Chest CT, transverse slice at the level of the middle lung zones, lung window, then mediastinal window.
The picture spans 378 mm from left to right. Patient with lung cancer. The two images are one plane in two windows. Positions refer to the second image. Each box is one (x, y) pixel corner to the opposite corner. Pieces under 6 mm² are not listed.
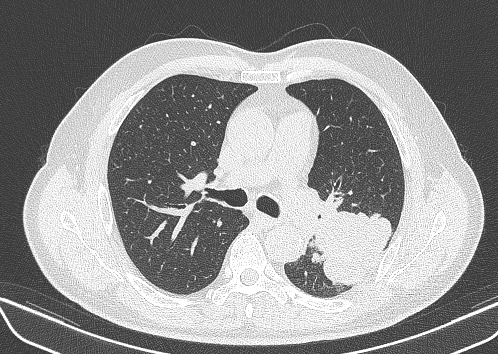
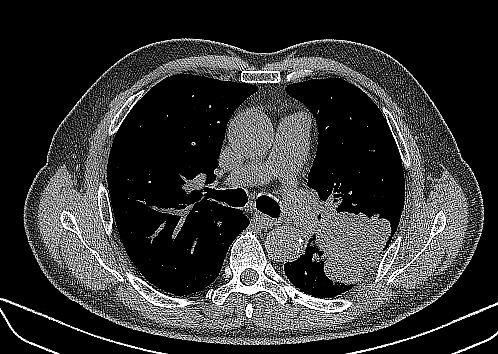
Solid mass within the mid left lung, posteriorly, about 6.7 x 6.5 cm in this plane. It has a median CT number of about 25 HU. Its bounding box is (306, 202) to (391, 285). This is the known lung cancer.